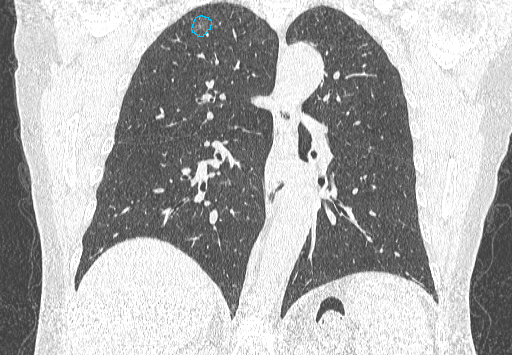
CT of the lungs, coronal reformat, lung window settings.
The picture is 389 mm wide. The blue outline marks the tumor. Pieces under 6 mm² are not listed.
On this image: This plane shows a nodule within the upper right lung, with aerated lung around it, about 1.6 x 1.4 cm.
IMPRESSION: Primary lung cancer should be considered.